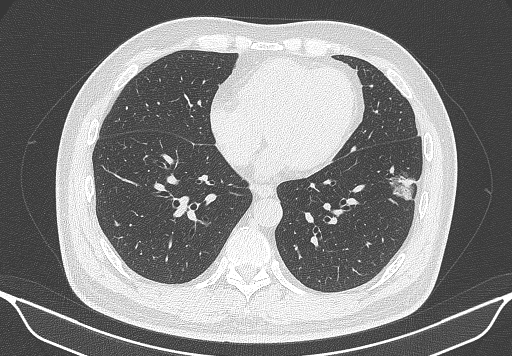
CT of the chest, axial image through the lower lungs, lung window (level -600, width 1500 HU).
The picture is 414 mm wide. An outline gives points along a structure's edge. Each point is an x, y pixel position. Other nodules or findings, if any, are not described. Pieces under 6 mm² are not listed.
A nodule is seen within the lower left lung; it measures about 27 x 21 mm here. Its edge follows 395,172 399,173 402,172 409,177 410,176 413,177 415,180 412,185 413,187 412,189 414,193 413,195 412,193 411,194 411,198 408,201 405,200 403,197 399,196 389,184 390,181 389,179 391,175. Primary lung cancer should be considered.